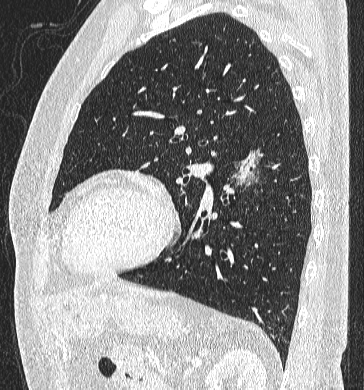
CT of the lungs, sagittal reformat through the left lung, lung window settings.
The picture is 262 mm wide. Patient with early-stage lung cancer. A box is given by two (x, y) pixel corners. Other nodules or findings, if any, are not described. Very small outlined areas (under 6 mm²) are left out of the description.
A nodule is seen within the mid left lung, with aerated lung around it, toward the back; it measures about 3.4 x 2.2 cm here. Location on the image: (230, 147)-(264, 188). This is the known early-stage lung cancer.